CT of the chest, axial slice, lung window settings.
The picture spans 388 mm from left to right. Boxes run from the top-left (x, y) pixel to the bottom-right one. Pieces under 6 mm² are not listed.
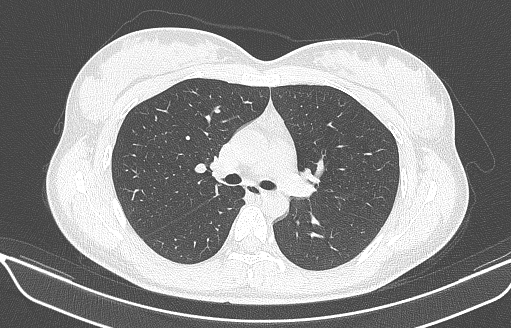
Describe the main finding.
This slice shows a nodule in the mid left lung, surrounded by aerated lung, about 7 by 6 mm. The tumor is larger on the slices above.
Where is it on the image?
Position: (336, 200) to (342, 208).